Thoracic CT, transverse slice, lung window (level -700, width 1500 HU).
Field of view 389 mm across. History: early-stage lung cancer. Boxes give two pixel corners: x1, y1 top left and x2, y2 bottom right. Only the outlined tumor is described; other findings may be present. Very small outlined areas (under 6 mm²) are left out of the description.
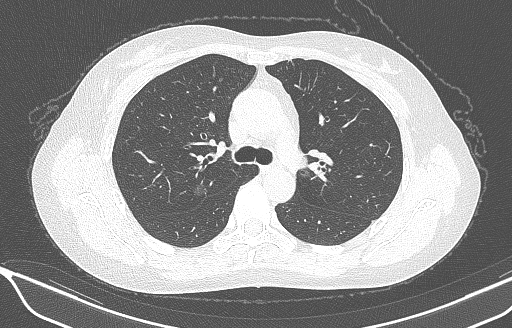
FINDINGS: There is a nodule within the right lung, with aerated lung around it, posteriorly, measuring about 12 x 10 mm on this slice. This slice lies near the lower end of the tumor. Its bounding box is x1=194 y1=183 x2=209 y2=195.